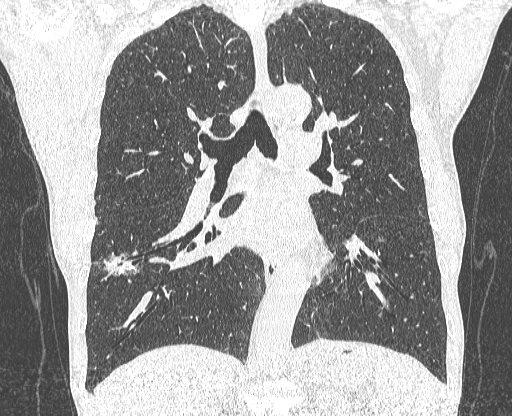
CT of the chest, coronal reformat, lung window.
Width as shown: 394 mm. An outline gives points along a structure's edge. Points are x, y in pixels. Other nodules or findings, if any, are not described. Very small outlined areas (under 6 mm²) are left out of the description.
FINDINGS: There is a mass in the lower right lung, surrounded by aerated lung, measuring about 30 by 23 mm on this plane. Its edge follows 120,252 125,252 127,255 132,253 136,263 142,264 142,268 140,268 138,272 136,271 135,274 130,274 128,271 127,276 113,277 112,273 108,274 105,267 105,257 108,255 108,253 113,253 114,256 117,256.
Conclusion: Suspicious for primary lung cancer.